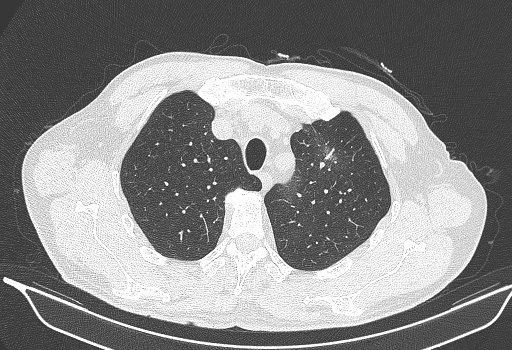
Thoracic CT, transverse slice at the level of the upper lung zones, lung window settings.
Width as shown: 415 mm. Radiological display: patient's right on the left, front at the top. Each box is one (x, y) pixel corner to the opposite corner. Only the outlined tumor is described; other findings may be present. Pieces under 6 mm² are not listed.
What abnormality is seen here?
Nodule in the upper left lung, surrounded by aerated lung, about 12 by 9 mm in this plane. The tumor is larger on the slices above.
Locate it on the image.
Position: (326, 147) to (335, 160).